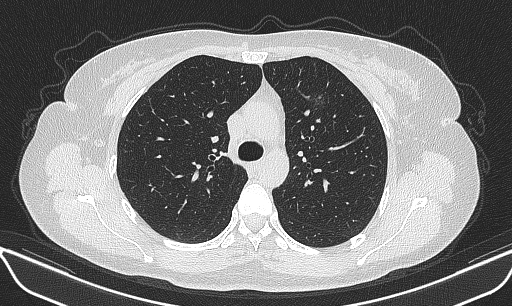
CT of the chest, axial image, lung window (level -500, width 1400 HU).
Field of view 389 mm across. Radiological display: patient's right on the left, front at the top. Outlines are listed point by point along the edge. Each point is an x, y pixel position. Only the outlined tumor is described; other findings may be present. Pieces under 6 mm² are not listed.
This slice shows a nodule in the left lung, surrounded by aerated lung, toward the front, about 10 x 9 mm. Its outline runs through 321,94 324,96 323,98 325,101 324,104 322,105 318,104 314,99 316,96. Primary lung cancer should be considered.